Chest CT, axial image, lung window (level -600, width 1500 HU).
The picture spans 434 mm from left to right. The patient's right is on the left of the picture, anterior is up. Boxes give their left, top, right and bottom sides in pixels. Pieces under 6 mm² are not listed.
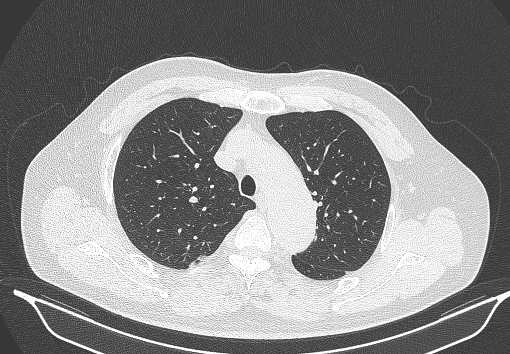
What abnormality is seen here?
Nodule in the upper right lung, anteriorly, about 9 x 8 mm in this plane. Primary lung cancer should be considered.
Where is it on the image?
It lies within left=209, top=123, right=218, bottom=131.